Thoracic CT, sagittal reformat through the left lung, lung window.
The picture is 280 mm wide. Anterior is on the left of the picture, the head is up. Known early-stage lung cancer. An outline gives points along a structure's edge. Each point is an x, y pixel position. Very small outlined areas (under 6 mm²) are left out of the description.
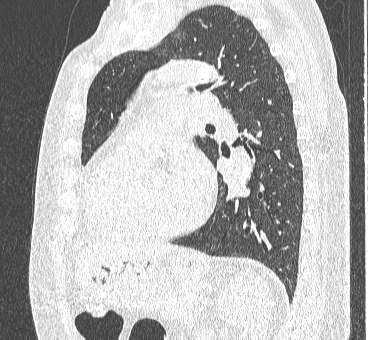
On this image: Pure ground-glass nodule within the upper left lung, with aerated lung around it, about 1.5 x 1.2 cm in this plane. Its outline runs through 177,29 186,30 186,38 184,39 184,44 182,45 173,44 173,33 175,33.
IMPRESSION: This is the known early-stage lung cancer.